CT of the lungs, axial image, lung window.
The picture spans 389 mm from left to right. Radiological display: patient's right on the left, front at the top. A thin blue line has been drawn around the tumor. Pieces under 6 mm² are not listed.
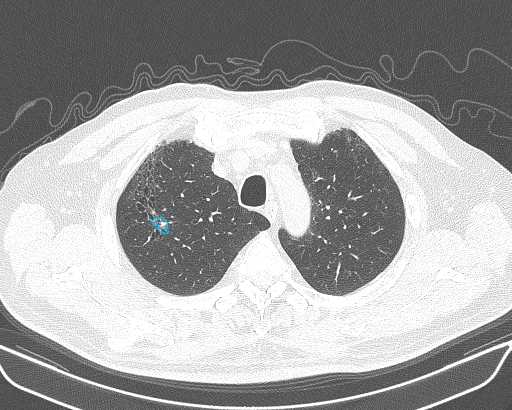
FINDINGS: This slice shows a nodule in the upper right lung, surrounded by aerated lung, about 14 x 9 mm. The tumor is larger on the slices above.